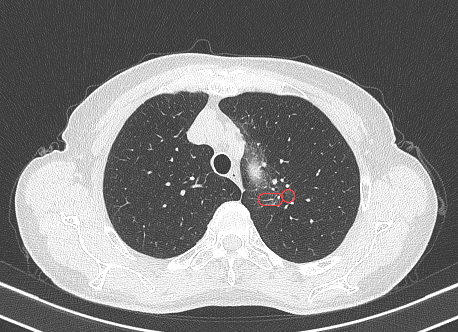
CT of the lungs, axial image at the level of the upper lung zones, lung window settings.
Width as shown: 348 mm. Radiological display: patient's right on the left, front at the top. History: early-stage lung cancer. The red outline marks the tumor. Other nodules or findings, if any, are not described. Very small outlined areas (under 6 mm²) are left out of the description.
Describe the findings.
The outlined tumor is cut in two separate parts on this slice. The tumor lies in the upper left lung. Part 1 measures about 18 x 9 mm. Part 2 measures about 9 x 9 mm. The tumor is larger on the slices above.